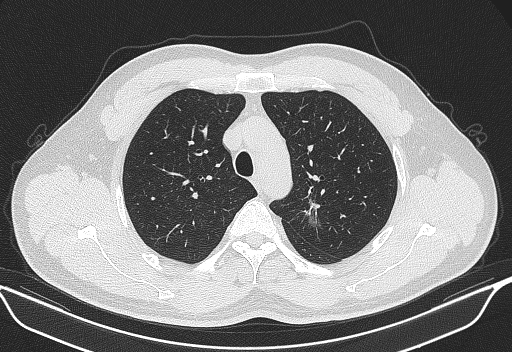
CT of the lungs, transverse slice through the upper lungs, lung window (level -500, width 1400 HU).
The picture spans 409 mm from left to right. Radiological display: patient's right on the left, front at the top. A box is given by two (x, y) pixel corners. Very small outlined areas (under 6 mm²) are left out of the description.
Nodule in the upper left lung, posteriorly, about 23 x 20 mm in this plane. Position: (298, 198)-(321, 225). Concerning for primary lung cancer.